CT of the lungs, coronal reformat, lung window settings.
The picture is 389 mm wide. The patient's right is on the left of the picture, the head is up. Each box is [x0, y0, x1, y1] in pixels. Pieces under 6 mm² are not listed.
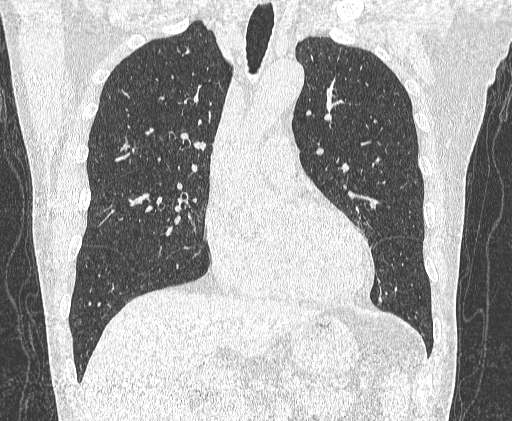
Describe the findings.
This plane shows a nodule in the mid right lung, surrounded by aerated lung, about 16 by 13 mm. Suspicious for primary lung cancer.
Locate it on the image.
Position: [120, 140, 136, 157].